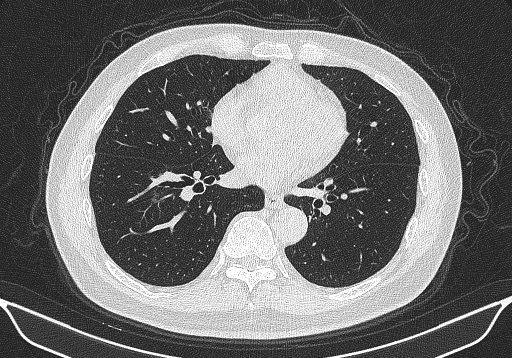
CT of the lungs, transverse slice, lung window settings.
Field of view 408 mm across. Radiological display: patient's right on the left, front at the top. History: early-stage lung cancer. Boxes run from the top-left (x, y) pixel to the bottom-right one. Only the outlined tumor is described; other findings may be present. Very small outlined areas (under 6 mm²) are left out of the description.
- Findings: Nodule within the right lung, with aerated lung around it, about 27 by 19 mm in this plane.
- Position: (150, 170) to (171, 203).
- Impression: In keeping with the known early-stage lung cancer.